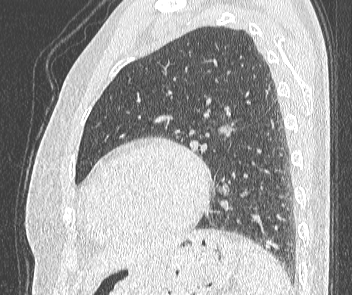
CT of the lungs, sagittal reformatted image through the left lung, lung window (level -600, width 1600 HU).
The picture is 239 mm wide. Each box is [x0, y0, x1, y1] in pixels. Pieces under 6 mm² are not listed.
Solid nodule within the mid left lung, with aerated lung around it, posteriorly, about 11 x 10 mm in this plane. Its bounding box is [219, 122, 234, 136]. Primary lung cancer should be considered.